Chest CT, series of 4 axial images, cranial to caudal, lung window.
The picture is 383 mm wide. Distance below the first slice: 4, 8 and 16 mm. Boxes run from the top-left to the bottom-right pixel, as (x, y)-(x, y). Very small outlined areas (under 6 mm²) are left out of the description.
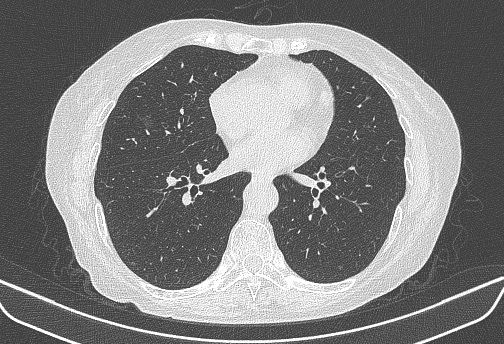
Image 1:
Nodule in the right lung, surrounded by aerated lung, about 8 by 7 mm in this plane. This slice lies near the upper end of the tumor. Its bounding box is (144, 118)-(152, 127).
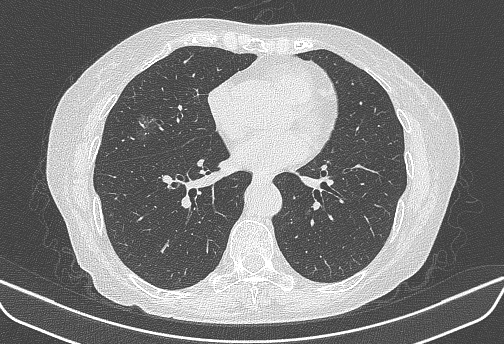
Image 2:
It measures about 2.0 x 1.4 cm on this slice.
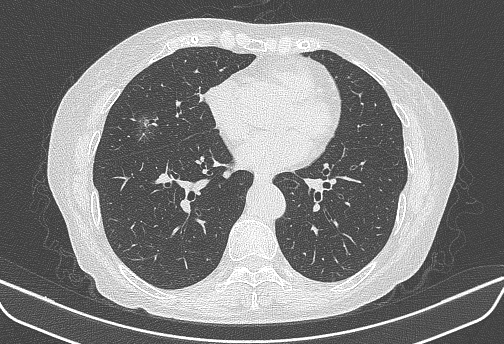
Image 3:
At this level it is about 20 x 15 mm.
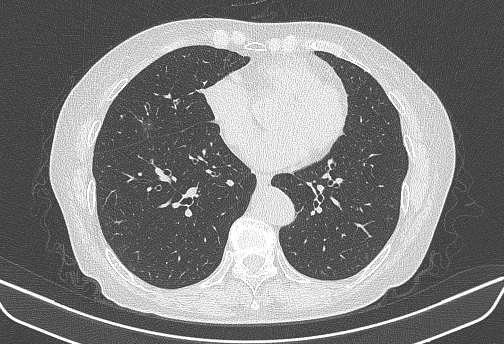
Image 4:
A nodule is seen in the lower right lung, surrounded by aerated lung; it measures about 15 by 9 mm here.
IMPRESSION: Nodule measuring 20 x 15 mm on its widest slice and 21 mm from top to bottom, volume about 2.5 mL. Suspicious for primary lung cancer.